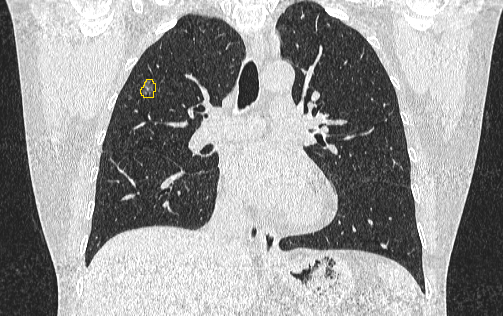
CT of the chest, coronal reconstruction, lung window settings.
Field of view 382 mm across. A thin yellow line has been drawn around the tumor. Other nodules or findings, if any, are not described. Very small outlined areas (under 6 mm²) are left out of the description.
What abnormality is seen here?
There is a nodule in the right lung, surrounded by aerated lung, measuring about 14 x 10 mm on this plane. Concerning for primary lung cancer.